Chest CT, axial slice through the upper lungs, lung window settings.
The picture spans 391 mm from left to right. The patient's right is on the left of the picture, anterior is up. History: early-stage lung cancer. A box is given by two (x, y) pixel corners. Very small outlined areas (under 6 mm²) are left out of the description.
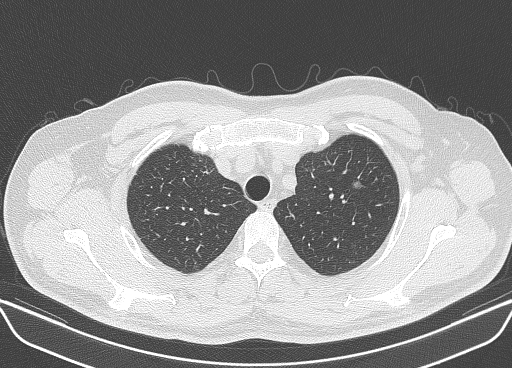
On this image: Nodule within the upper left lung, with aerated lung around it, about 11 by 8 mm in this plane. The tumor is larger on the slices above. Position: (353, 177)-(363, 189).